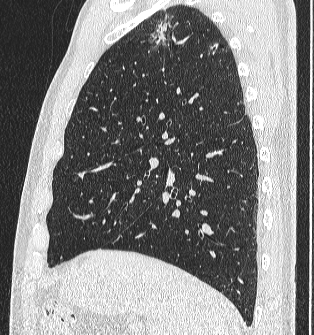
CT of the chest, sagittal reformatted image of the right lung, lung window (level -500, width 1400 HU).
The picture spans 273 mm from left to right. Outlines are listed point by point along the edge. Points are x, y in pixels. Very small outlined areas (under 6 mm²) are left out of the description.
There is a nodule within the upper right lung, with aerated lung around it, measuring about 41 by 19 mm on this plane. Its edge follows 171,10 175,13 175,15 172,21 173,27 170,29 168,35 169,42 161,47 159,46 158,50 154,52 151,50 151,45 148,42 148,37 150,36 150,33 154,30 154,24 157,20 157,17 167,12 170,12. Suspicious for primary lung cancer.